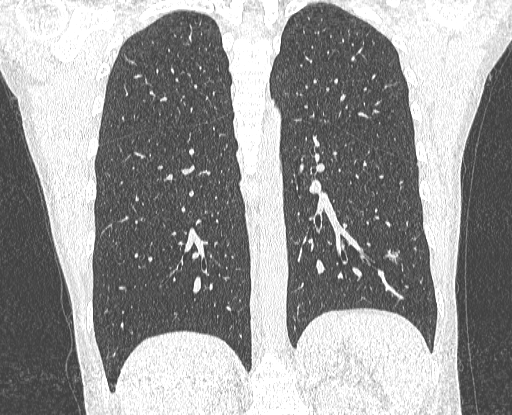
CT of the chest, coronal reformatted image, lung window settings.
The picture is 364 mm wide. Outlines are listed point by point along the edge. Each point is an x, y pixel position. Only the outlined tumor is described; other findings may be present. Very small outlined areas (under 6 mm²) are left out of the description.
This plane shows a nodule within the lower left lung, with aerated lung around it, about 1.4 x 1.0 cm. Its outline runs through 388,249 396,250 398,252 396,265 393,265 391,258 387,258 386,250. Suspicious for primary lung cancer.